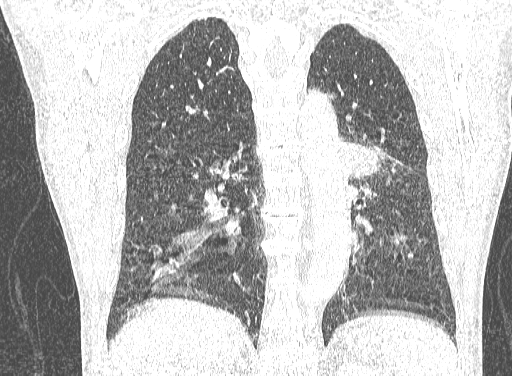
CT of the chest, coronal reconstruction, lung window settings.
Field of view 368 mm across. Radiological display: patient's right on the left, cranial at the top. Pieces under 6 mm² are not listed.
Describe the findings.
There is a solid mass within the mid left lung, measuring about 38 x 35 mm on this plane. Primary lung cancer should be considered.